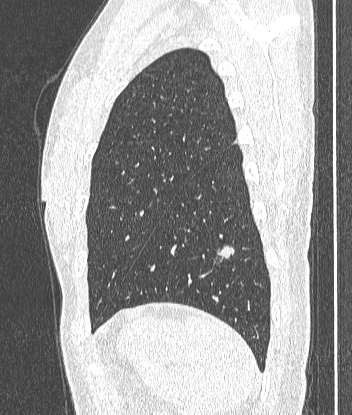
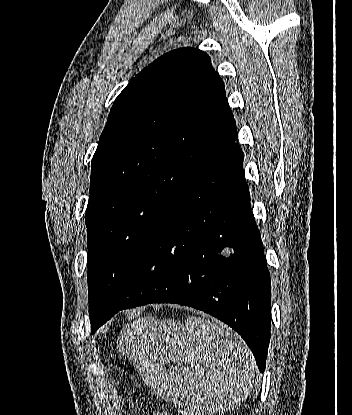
CT of the lungs, sagittal reformat through the left lung, lung window, then mediastinal window.
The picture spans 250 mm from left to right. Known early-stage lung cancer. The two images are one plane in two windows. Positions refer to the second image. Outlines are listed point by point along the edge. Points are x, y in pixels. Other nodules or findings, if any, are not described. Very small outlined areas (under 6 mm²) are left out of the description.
Description: A solid nodule is seen within the lower left lung, with aerated lung around it, posteriorly; it measures about 15 by 13 mm here. Its outline runs through (224, 243) (233, 246) (235, 252) (224, 262) (221, 262) (221, 258) (219, 256) (216, 256) (216, 252) (223, 248).
Summary: In keeping with the known early-stage lung cancer.